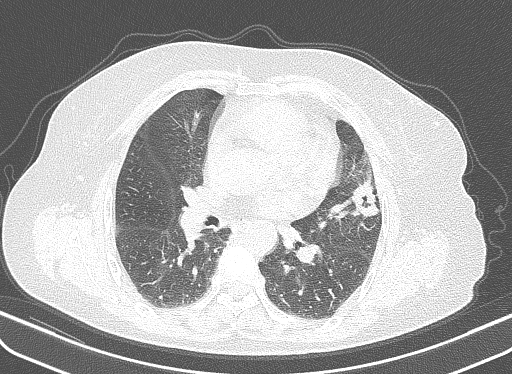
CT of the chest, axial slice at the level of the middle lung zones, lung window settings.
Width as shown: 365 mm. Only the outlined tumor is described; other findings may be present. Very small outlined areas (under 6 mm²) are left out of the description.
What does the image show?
Nodule within the mid left lung, about 23 x 18 mm in this plane. Suspicious for primary lung cancer.